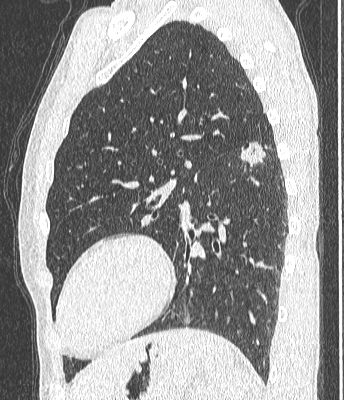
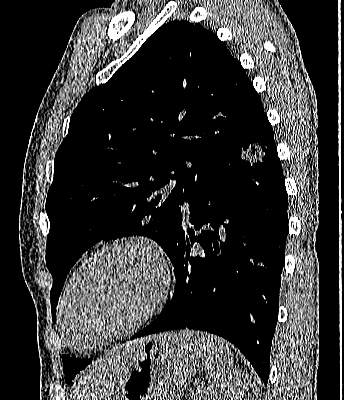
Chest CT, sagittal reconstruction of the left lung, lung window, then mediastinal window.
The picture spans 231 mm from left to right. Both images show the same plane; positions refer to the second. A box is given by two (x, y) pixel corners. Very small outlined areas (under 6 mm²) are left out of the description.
- Findings: A solid nodule is seen within the mid left lung, with aerated lung around it, toward the back; it measures about 23 by 18 mm here.
- Position: It lies within (241, 138)-(266, 166).
- Impression: Primary lung cancer should be considered.